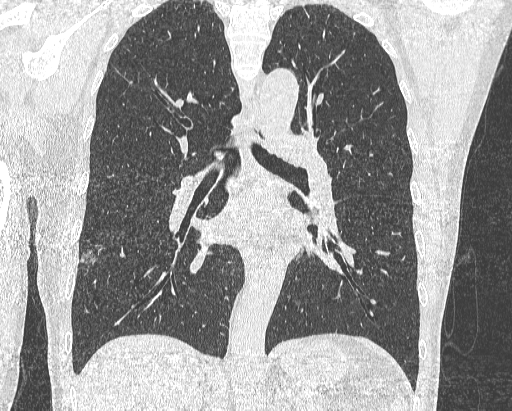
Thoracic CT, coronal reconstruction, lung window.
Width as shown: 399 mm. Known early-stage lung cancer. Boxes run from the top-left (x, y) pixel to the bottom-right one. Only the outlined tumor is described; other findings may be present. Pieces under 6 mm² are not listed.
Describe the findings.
This plane shows a nodule within the lower right lung, about 19 x 14 mm. This is the known early-stage lung cancer.
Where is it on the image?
It lies within (80, 245) to (97, 266).